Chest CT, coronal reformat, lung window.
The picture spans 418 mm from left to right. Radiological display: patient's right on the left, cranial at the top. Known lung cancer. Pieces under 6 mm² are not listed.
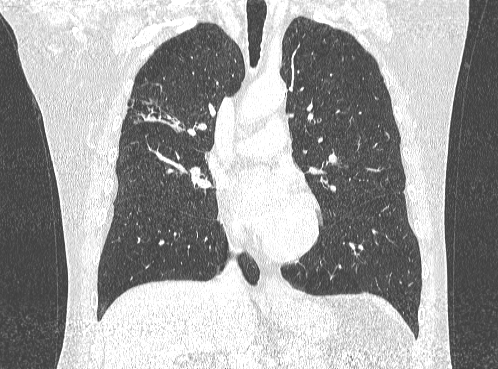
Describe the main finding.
Mass in the right lung, surrounded by aerated lung, about 54 by 30 mm in this plane. In keeping with the known lung cancer.